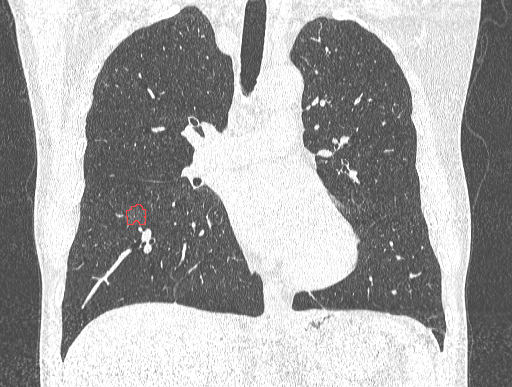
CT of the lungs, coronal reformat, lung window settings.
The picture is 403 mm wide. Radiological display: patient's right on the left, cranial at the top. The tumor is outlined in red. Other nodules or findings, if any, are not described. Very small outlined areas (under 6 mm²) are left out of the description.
- Findings: There is a nodule in the right lung, surrounded by aerated lung, measuring about 17 x 16 mm on this plane.
- Impression: Primary lung cancer should be considered.